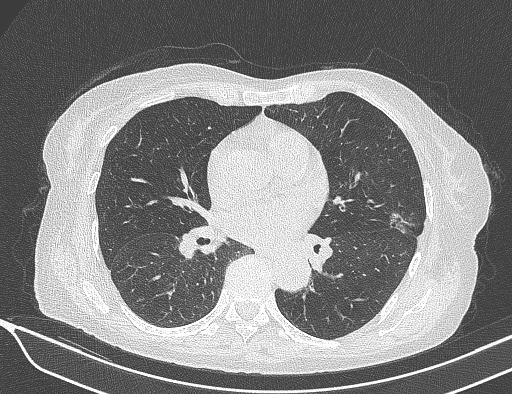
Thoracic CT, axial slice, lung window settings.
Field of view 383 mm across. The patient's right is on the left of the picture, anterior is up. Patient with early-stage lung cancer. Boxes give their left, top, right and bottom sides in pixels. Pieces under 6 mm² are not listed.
Nodule in the mid left lung, surrounded by aerated lung, about 19 by 10 mm in this plane. Location on the image: left=390, top=214, right=407, bottom=234. This is the known early-stage lung cancer.